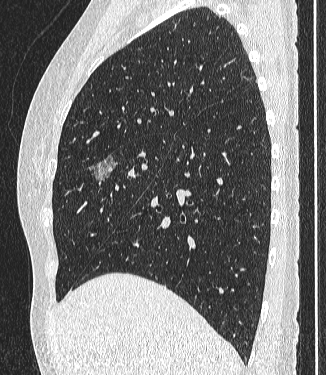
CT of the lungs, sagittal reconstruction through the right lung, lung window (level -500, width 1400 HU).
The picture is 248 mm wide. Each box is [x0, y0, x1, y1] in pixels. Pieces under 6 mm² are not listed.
Description: Lesion within the mid right lung, with aerated lung around it, toward the front, about 25 x 20 mm in this plane. Its bounding box is [86, 155, 117, 181].
Summary: Concerning for primary lung cancer.